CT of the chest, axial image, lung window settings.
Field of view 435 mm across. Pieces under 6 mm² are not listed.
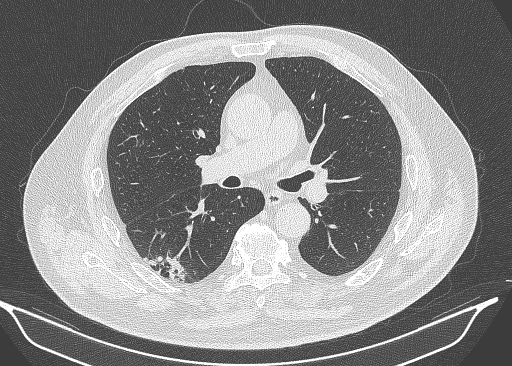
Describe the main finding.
A solid mass is seen in the mid right lung, posteriorly; it measures about 3.1 x 2.0 cm here. Suspicious for primary lung cancer.